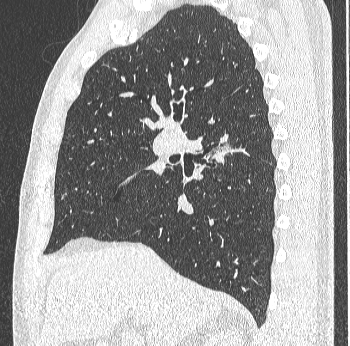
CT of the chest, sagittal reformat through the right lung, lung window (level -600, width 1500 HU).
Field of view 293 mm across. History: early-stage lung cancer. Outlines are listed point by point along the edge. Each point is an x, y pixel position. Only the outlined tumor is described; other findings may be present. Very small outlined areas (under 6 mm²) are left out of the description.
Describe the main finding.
This plane shows a nodule within the mid right lung, with aerated lung around it, posteriorly, about 2.3 x 2.2 cm. This is the known early-stage lung cancer.
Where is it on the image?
Its edge follows 220,136 225,136 230,143 234,145 234,151 231,152 231,155 224,159 222,158 218,162 217,160 210,157 209,151 212,148 210,144 211,145 214,144.